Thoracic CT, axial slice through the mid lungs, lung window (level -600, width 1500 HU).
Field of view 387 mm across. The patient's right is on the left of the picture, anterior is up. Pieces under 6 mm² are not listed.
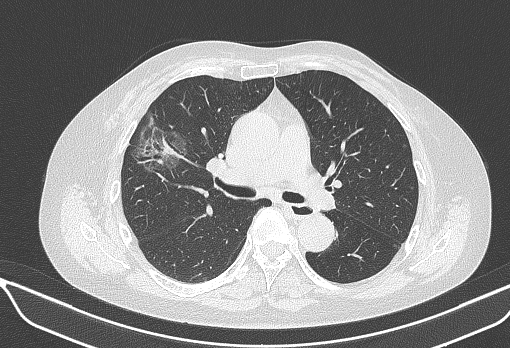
On this image: This slice shows a mass within the mid right lung, with aerated lung around it, about 40 x 38 mm.
IMPRESSION: Suspicious for primary lung cancer.